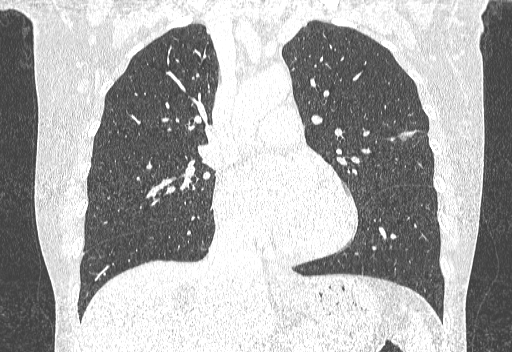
Thoracic CT, coronal reformat, lung window.
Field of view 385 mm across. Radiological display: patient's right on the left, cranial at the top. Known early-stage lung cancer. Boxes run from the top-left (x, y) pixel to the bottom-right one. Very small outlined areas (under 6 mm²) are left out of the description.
Description: This plane shows a nodule within the mid left lung, with aerated lung around it, about 14 x 8 mm. Only the margin of the tumor lies in this plane. Its bounding box is (396, 130) to (413, 141).